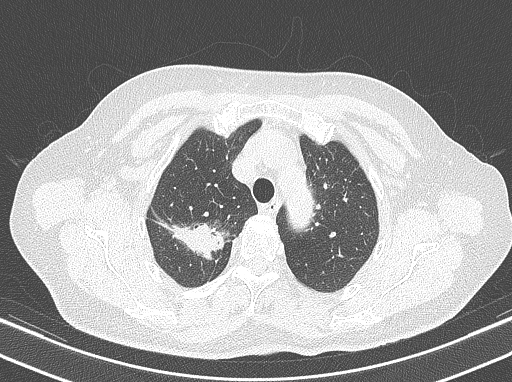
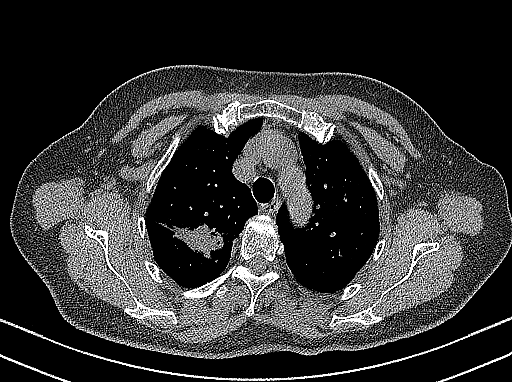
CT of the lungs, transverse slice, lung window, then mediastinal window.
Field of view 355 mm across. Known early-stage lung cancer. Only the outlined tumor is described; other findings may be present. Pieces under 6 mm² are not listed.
{"findings": "Solid mass in the upper right lung, about 40 x 27 mm in this plane.", "impression": "This is the known early-stage lung cancer."}